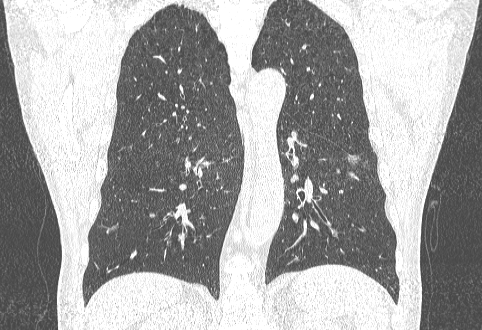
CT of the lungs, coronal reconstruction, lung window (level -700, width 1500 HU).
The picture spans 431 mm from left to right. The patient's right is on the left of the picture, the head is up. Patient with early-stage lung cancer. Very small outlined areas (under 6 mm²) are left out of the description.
- Findings: A nodule is seen in the mid left lung, surrounded by aerated lung; it measures about 1.7 x 1.3 cm here.
- Impression: This is the known early-stage lung cancer.